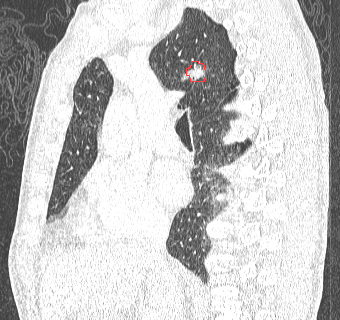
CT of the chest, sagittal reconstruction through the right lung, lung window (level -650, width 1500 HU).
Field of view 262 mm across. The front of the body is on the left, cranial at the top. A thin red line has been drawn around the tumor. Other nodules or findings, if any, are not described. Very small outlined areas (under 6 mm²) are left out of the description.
FINDINGS: There is a solid nodule in the upper right lung, measuring about 1.7 x 1.4 cm on this plane.
Conclusion: Concerning for primary lung cancer.